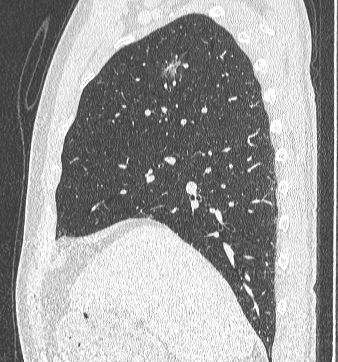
CT of the lungs, sagittal reformatted image through the right lung, lung window settings.
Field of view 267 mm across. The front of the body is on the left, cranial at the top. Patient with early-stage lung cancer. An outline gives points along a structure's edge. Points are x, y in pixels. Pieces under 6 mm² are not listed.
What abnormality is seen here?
This plane shows a nodule in the upper right lung, surrounded by aerated lung, about 24 by 16 mm. In keeping with the known early-stage lung cancer.
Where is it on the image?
Its edge follows 172,56 174,57 182,56 182,61 177,70 177,74 175,78 171,79 162,78 160,72 161,67 163,68 164,62 169,61.